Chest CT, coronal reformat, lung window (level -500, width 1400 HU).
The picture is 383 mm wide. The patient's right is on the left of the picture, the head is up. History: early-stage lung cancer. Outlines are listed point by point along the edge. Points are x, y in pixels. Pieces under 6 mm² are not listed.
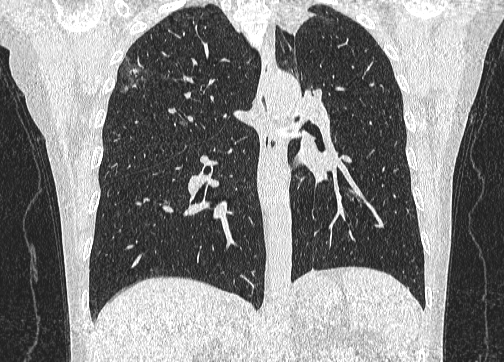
On this image: A nodule is seen within the upper right lung; it measures about 28 x 24 mm here. Outline: 128,58 131,59 132,61 136,61 138,64 139,63 142,64 146,68 147,71 150,68 151,78 143,78 142,82 138,86 138,89 131,91 127,94 126,92 123,92 122,90 122,82 120,78 120,73 123,64.
Impression: This is the known early-stage lung cancer.